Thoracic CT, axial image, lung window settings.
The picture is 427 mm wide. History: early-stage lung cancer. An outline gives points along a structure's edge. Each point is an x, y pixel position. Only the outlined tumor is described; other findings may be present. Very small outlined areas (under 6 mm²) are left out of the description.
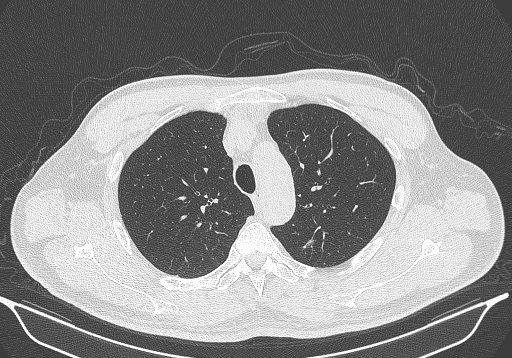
{"findings": "There is a nodule in the upper left lung, surrounded by aerated lung, toward the back, measuring about 11 by 6 mm on this slice. The tumor is larger on the slices below.", "position": "Its edge follows 310,239 312,239 313,242 310,244 310,248 306,249 305,248 306,242."}